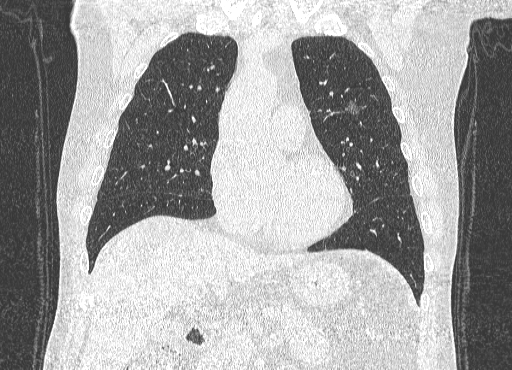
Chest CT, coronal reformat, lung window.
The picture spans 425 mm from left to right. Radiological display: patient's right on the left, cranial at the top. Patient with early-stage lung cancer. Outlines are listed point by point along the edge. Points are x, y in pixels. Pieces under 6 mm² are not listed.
Description: Nodule in the left lung, surrounded by aerated lung, about 17 by 16 mm in this plane. Outline: (349, 99) (353, 99) (362, 104) (363, 111) (360, 112) (357, 116) (354, 116) (352, 113) (349, 116) (346, 115) (346, 112) (344, 110) (344, 106) (348, 103).
Impression: This is the known early-stage lung cancer.